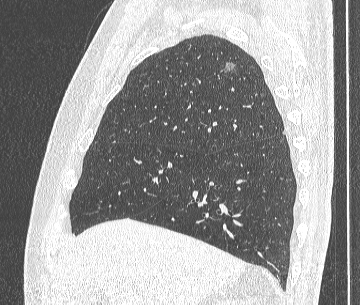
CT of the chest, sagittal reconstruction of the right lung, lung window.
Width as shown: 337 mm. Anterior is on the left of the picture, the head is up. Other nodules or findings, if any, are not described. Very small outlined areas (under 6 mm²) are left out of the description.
There is a nodule within the upper right lung, with aerated lung around it, posteriorly, measuring about 16 x 14 mm on this plane. Suspicious for primary lung cancer.